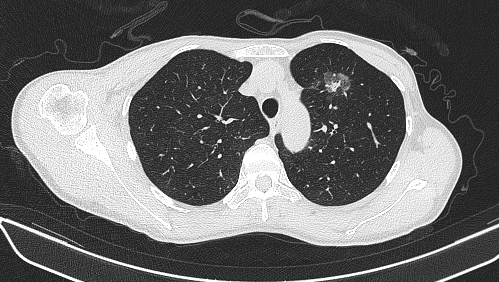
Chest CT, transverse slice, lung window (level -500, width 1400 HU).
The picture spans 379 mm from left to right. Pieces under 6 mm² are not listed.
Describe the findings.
This slice shows a nodule in the upper left lung, surrounded by aerated lung, anteriorly, about 2.9 x 2.0 cm. Suspicious for primary lung cancer.